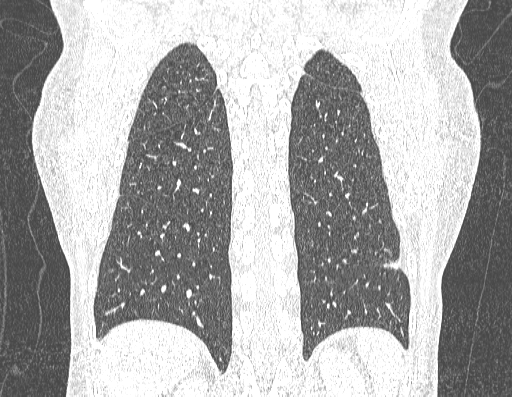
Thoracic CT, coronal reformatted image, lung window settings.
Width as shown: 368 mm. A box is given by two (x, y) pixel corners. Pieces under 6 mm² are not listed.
Findings: Nodule in the lower left lung, about 13 x 9 mm in this plane. Only the margin of the tumor lies in this plane. Position: (383, 260)-(399, 270).